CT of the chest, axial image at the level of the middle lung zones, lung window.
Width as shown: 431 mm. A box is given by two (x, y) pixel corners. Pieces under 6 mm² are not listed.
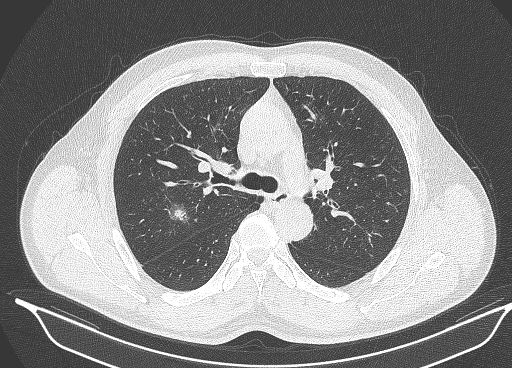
{"findings": "This slice shows a nodule within the mid right lung, with aerated lung around it, about 21 x 19 mm.", "position": "It lies within (168, 201)-(190, 225).", "impression": "Suspicious for primary lung cancer."}